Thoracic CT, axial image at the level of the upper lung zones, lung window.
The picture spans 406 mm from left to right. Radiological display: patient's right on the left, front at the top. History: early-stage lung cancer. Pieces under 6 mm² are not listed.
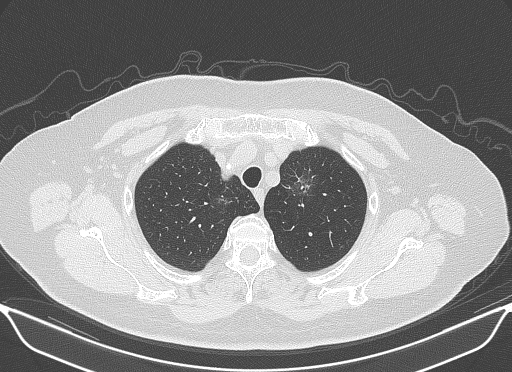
On this image: A lesion is seen in the upper left lung, surrounded by aerated lung; it measures about 24 x 21 mm here.
Impression: In keeping with the known early-stage lung cancer.